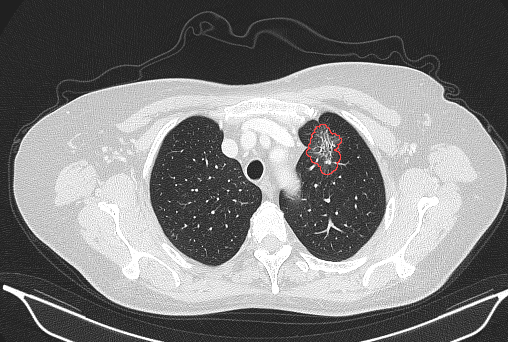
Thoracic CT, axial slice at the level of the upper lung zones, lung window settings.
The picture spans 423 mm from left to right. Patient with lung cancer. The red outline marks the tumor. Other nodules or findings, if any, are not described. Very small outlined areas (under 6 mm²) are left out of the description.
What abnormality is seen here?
Mass within the upper left lung, with aerated lung around it, anteriorly, about 4.1 x 3.0 cm in this plane. This is the known lung cancer.